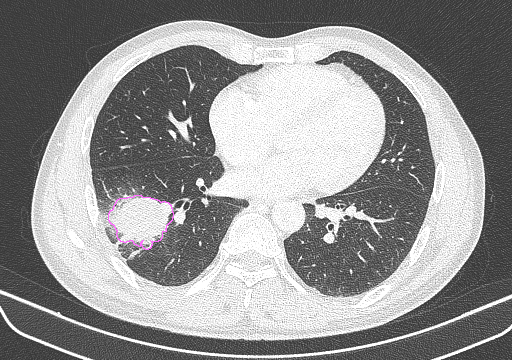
CT of the lungs, transverse slice, lung window.
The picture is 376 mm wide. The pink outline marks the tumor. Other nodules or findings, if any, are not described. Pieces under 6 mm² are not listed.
{"findings": "There is a solid mass within the right lung, measuring about 47 by 40 mm on this slice.", "impression": "Primary lung cancer should be considered."}